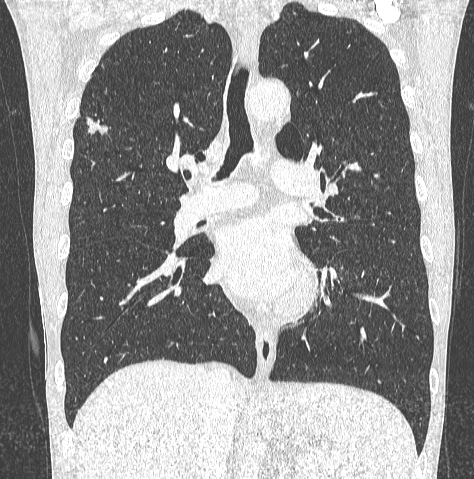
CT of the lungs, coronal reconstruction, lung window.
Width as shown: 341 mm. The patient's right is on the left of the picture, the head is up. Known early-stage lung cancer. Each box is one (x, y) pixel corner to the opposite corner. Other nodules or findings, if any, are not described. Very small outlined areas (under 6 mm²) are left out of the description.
FINDINGS: A nodule is seen within the upper right lung, with aerated lung around it; it measures about 20 by 16 mm here. It lies within (85, 115) to (108, 135).
IMPRESSION: This is the known early-stage lung cancer.